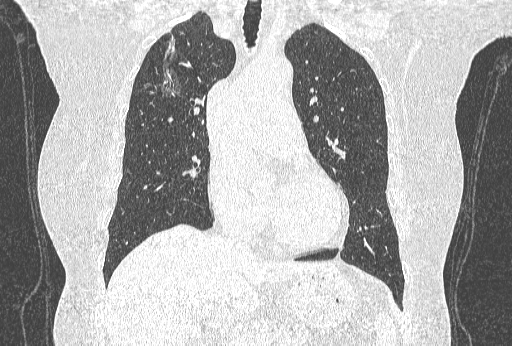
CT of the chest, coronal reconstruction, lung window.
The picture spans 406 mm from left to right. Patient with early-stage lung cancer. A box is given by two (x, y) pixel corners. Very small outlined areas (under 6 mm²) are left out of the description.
Findings: There is a nodule within the upper right lung, with aerated lung around it, measuring about 47 x 19 mm on this plane. It lies within (161, 43)-(183, 100).
IMPRESSION: In keeping with the known early-stage lung cancer.